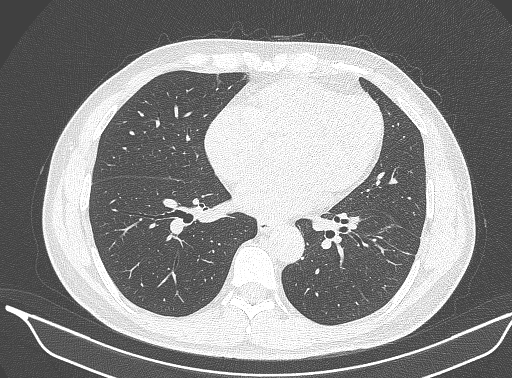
Thoracic CT, 6 axial slices from top to bottom, lung window.
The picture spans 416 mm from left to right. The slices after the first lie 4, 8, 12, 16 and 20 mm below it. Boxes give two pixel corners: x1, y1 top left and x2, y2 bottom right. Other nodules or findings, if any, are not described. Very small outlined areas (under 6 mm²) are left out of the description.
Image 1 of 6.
This slice shows a nodule within the left lung, with aerated lung around it, about 7 by 5 mm. The tumor is larger on the slices below. Position: x1=393 y1=234 x2=398 y2=242.
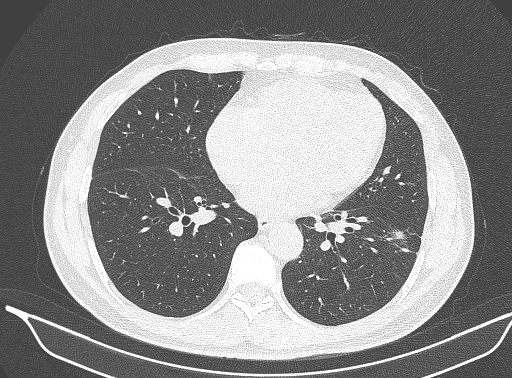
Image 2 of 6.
The nodule measures about 1.7 x 1.4 cm here. Location on the image: x1=386 y1=230 x2=405 y2=245.
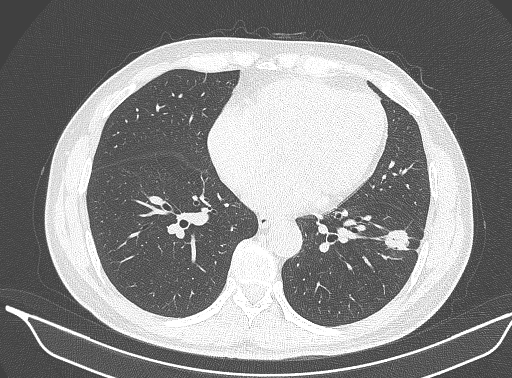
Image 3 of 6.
It measures about 2.3 x 2.0 cm on this slice. Its bounding box is x1=385 y1=229 x2=408 y2=252.
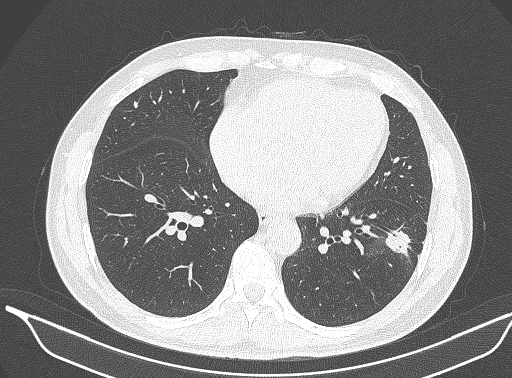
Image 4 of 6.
At this level it is about 26 by 20 mm. It lies within x1=384 y1=229 x2=412 y2=256.
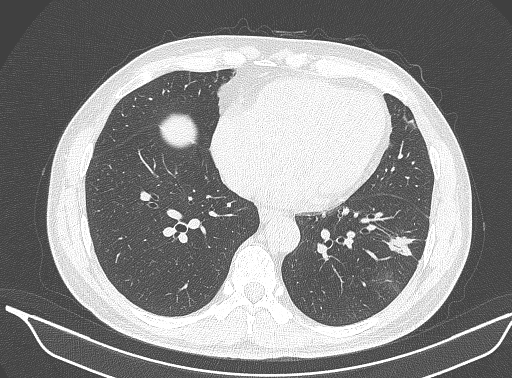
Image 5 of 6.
At this level it is about 23 by 20 mm. Its bounding box is x1=388 y1=233 x2=412 y2=257.
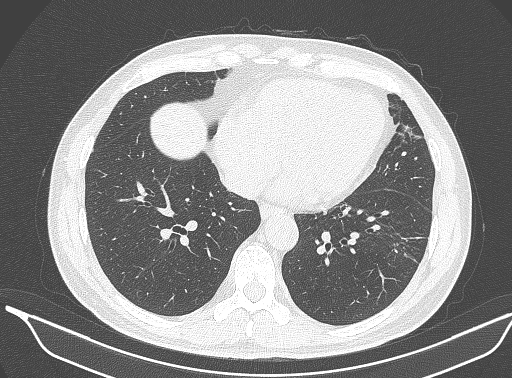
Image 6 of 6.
At this level it is about 9 by 7 mm. This slice lies near the lower end of the tumor. Its bounding box is x1=393 y1=240 x2=402 y2=248.
Conclusion: Solid nodule measuring 26 x 20 mm on its widest slice and 21 mm from top to bottom, volume about 4.6 mL. Suspicious for primary lung cancer.